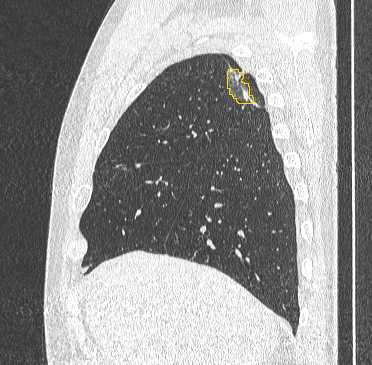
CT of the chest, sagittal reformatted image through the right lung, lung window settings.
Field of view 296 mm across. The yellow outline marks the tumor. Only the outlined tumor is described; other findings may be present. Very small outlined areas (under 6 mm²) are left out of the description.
- Findings: Nodule within the upper right lung, with aerated lung around it, toward the back, about 32 by 17 mm in this plane.
- Impression: Concerning for primary lung cancer.